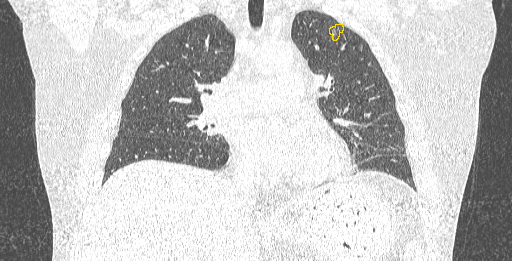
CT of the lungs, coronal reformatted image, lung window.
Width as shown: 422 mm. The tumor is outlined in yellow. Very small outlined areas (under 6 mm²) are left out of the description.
Description: A nodule is seen within the upper left lung; it measures about 1.4 x 1.0 cm here.
IMPRESSION: Suspicious for primary lung cancer.